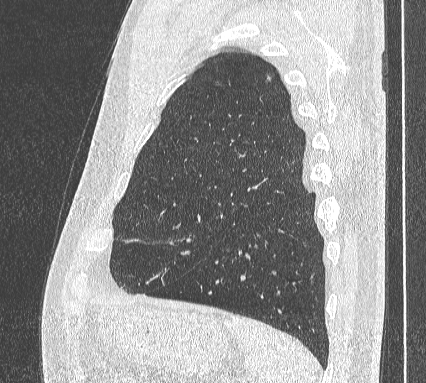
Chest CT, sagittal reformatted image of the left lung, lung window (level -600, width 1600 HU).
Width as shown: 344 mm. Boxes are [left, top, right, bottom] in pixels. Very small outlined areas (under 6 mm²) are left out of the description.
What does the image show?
This plane shows a nodule in the upper left lung, surrounded by aerated lung, about 6 x 5 mm. Suspicious for primary lung cancer.
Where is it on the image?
It lies within [266, 75, 271, 81].